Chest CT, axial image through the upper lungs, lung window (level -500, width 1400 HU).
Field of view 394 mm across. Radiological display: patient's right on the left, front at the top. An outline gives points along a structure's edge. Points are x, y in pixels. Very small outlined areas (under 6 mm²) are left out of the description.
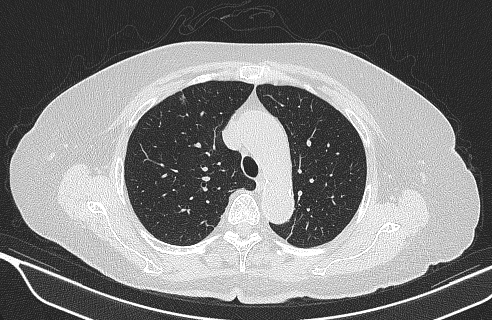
Description: There is a nodule in the upper right lung, anteriorly, measuring about 12 x 8 mm on this slice. Its edge follows (181, 92) (185, 92) (186, 94) (187, 102) (186, 105) (182, 105) (180, 102) (178, 95).
IMPRESSION: Suspicious for primary lung cancer.